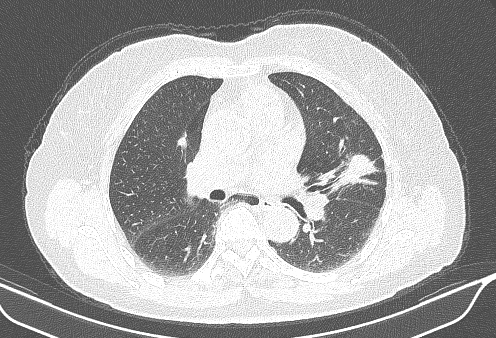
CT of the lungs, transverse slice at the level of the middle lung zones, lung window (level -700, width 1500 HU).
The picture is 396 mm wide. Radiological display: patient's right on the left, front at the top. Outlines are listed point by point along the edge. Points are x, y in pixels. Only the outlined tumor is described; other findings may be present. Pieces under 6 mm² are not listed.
FINDINGS: There is a solid mass within the mid left lung, with aerated lung around it, measuring about 34 x 26 mm on this slice. Outline: (353, 154) (355, 155) (361, 154) (369, 160) (371, 160) (372, 165) (375, 169) (368, 173) (368, 182) (367, 183) (359, 182) (351, 183) (350, 182) (345, 184) (337, 184) (336, 183) (337, 177) (346, 168) (346, 166) (348, 164) (346, 161).
Impression: Concerning for primary lung cancer.